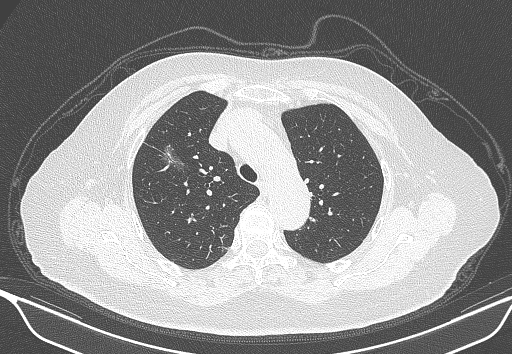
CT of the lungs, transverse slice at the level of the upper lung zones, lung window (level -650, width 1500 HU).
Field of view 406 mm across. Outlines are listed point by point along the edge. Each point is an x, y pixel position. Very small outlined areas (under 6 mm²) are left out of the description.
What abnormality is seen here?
There is a nodule in the upper right lung, surrounded by aerated lung, measuring about 24 by 18 mm on this slice. Concerning for primary lung cancer.
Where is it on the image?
Outline: 167,146 174,148 182,156 185,157 185,160 187,162 185,163 184,165 185,167 183,170 181,171 176,170 172,166 169,167 163,163 160,153.